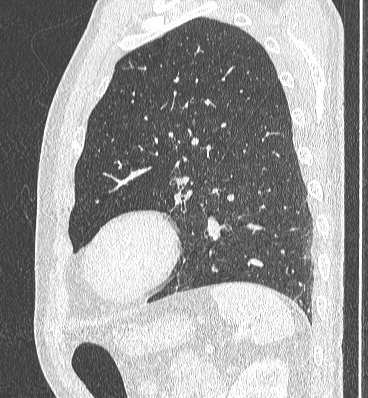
Chest CT, sagittal reformatted image of the left lung, lung window (level -600, width 1600 HU).
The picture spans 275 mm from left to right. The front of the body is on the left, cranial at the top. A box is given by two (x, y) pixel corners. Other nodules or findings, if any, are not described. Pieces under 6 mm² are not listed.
FINDINGS: Two separate areas of tumor are outlined on this plane. The tumor lies in the left lung, surrounded by aerated lung. Part 1 measures about 11 by 10 mm. Part 2 measures about 10 x 8 mm. Only the margin of the tumor lies in this plane. Part 1. It lies within (175, 196)-(188, 207). Part 2. Its bounding box is (176, 176)-(185, 187).